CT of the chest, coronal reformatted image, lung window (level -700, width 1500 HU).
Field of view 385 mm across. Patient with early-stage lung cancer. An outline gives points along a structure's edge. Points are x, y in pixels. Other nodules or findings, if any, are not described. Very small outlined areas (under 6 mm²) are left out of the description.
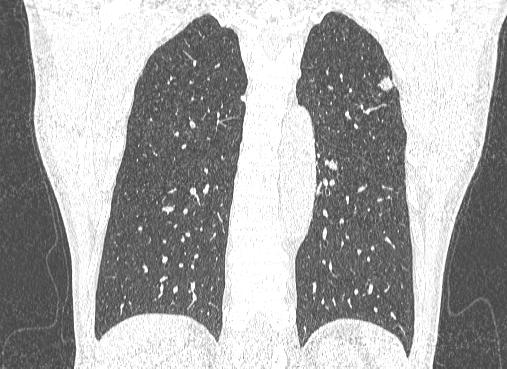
On this image: This plane shows a solid nodule within the upper left lung, about 14 x 12 mm. Its outline runs through 383,75 388,75 388,77 391,78 392,89 390,91 383,91 382,88 378,86 378,80 381,80.
Impression: In keeping with the known early-stage lung cancer.